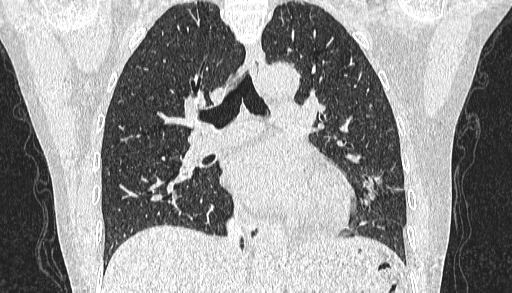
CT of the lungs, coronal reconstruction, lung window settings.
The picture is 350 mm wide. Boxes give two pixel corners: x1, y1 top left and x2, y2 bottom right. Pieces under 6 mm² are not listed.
On this image: Solid nodule within the lower left lung, with aerated lung around it, about 13 x 11 mm in this plane. Position: x1=368 y1=174 x2=382 y2=191.
Conclusion: Suspicious for primary lung cancer.